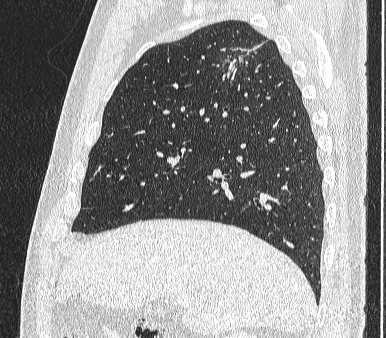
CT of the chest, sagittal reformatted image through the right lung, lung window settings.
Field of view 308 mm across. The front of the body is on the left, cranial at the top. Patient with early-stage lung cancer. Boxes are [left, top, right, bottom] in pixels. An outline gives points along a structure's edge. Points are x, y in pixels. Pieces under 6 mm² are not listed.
The outlined tumor is cut in two separate parts on this plane. The tumor lies within the upper right lung, with aerated lung around it. Part 1 measures about 23 by 17 mm. Part 2 measures about 6 by 5 mm. Part 1. Outline: 234,54 238,55 241,54 242,57 247,60 247,63 246,64 236,64 234,66 234,72 231,74 230,77 226,77 225,71 227,69 228,56. Part 2. Position: [221, 59, 225, 65]. In keeping with the known early-stage lung cancer.